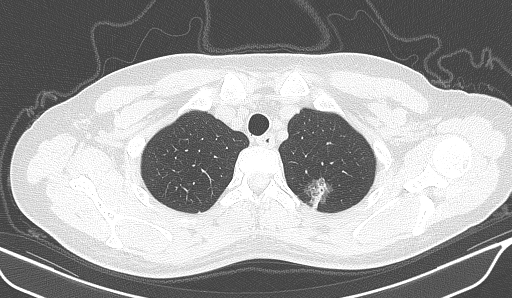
CT of the chest, transverse slice, lung window.
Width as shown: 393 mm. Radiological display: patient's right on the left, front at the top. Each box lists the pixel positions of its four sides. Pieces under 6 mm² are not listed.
FINDINGS: Nodule in the upper left lung, about 26 by 25 mm in this plane. Position: left=302, top=176, right=333, bottom=209.
Summary: Concerning for primary lung cancer.